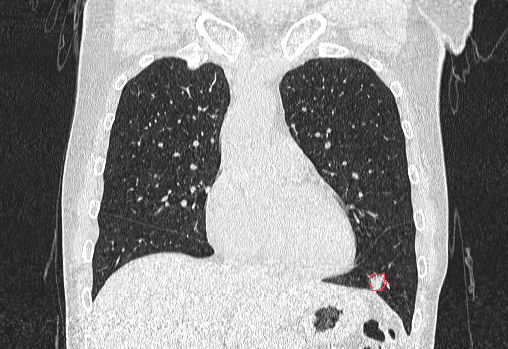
CT of the chest, coronal reconstruction, lung window.
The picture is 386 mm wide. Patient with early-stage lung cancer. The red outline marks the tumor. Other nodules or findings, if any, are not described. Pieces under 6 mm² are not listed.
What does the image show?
A solid nodule is seen in the lower left lung, surrounded by aerated lung; it measures about 14 x 13 mm here. This is the known early-stage lung cancer.